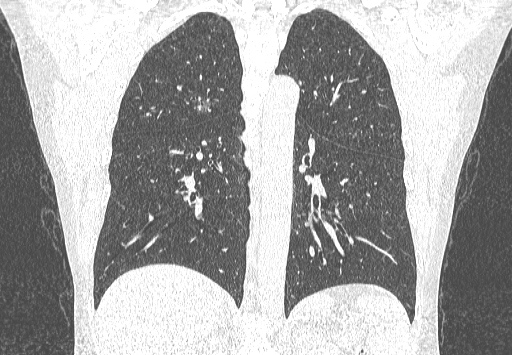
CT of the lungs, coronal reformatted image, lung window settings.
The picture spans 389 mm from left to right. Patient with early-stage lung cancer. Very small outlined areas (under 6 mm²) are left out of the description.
There is a nodule in the right lung, surrounded by aerated lung, measuring about 17 by 15 mm on this plane. This is the known early-stage lung cancer.